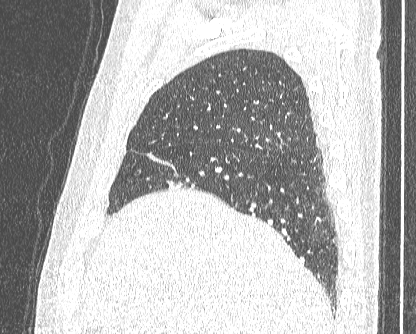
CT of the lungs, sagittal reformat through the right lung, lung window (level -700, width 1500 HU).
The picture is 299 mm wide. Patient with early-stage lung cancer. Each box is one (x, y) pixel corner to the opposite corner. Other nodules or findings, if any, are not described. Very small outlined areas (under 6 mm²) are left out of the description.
A nodule is seen within the mid right lung, with aerated lung around it, posteriorly; it measures about 12 by 7 mm here. This plane passes near the tumor's edge. It lies within (273, 134) to (283, 148).